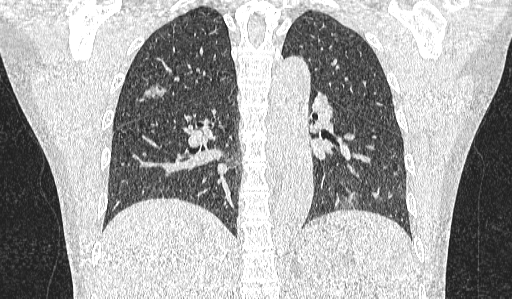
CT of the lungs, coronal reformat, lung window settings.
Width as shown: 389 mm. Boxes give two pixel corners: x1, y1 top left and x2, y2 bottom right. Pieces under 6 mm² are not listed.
- Findings: A nodule is seen within the mid right lung, with aerated lung around it; it measures about 2.2 x 1.3 cm here.
- Position: Its bounding box is x1=141 y1=83 x2=167 y2=102.
- Impression: Primary lung cancer should be considered.